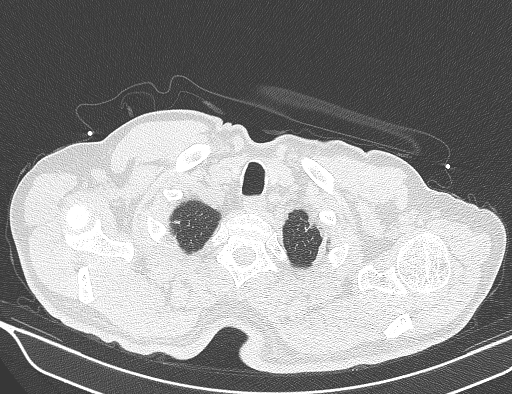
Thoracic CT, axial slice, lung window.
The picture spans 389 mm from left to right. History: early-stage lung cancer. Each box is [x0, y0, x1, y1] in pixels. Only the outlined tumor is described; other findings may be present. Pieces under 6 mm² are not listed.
On this image: There is a nodule in the upper left lung, measuring about 4 x 3 mm on this slice. This slice lies near the upper end of the tumor. Its bounding box is [307, 224, 310, 227].